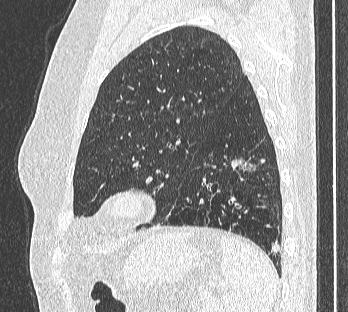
Chest CT, sagittal reformat of the left lung, lung window.
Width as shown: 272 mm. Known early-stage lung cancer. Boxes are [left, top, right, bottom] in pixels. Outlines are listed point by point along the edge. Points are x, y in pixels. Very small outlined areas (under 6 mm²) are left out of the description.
Two separate areas of tumor are outlined on this plane. The tumor lies in the lower left lung, surrounded by aerated lung, posteriorly. Part 1 measures about 21 x 17 mm. Part 2 measures about 6 x 4 mm. Part 1. Its edge follows 237,155 239,155 242,159 244,160 247,159 249,161 251,157 254,156 256,159 255,171 241,171 239,168 232,168 232,161. Part 2. Position: [260, 156, 263, 162]. This is the known early-stage lung cancer.